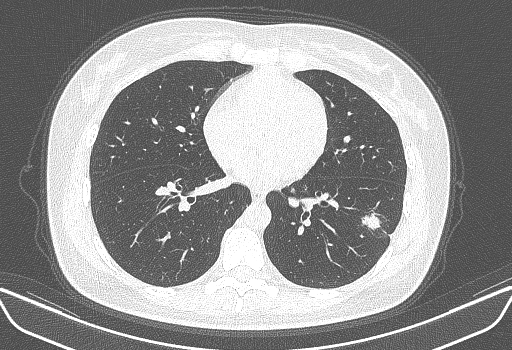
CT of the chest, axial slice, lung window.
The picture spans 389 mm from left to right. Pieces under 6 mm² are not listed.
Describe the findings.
This slice shows a solid nodule within the left lung, with aerated lung around it, posteriorly, about 1.6 x 1.4 cm. Suspicious for primary lung cancer.